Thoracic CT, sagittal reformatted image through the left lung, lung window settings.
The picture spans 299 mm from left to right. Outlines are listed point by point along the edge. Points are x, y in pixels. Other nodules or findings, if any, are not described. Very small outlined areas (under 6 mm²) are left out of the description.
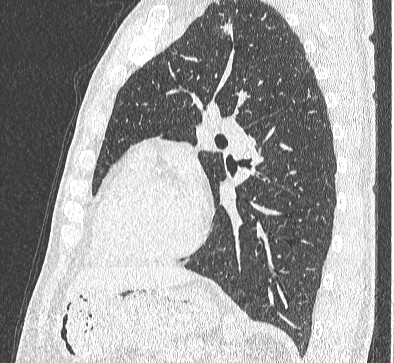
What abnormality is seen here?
Nodule in the upper left lung, surrounded by aerated lung, about 23 x 17 mm in this plane. Concerning for primary lung cancer.
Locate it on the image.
Outline: 224,9 226,9 227,11 234,12 234,17 231,21 233,33 230,36 225,35 222,38 221,33 213,32 212,28 216,22 218,22 223,17.